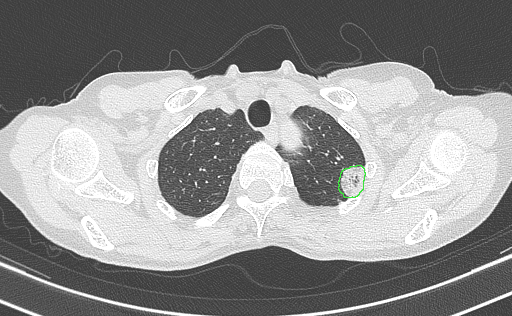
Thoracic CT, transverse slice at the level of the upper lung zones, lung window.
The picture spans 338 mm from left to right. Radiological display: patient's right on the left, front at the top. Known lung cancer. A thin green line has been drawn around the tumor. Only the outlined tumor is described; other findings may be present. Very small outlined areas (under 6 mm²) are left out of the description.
Findings: There is a lesion within the upper left lung, measuring about 2.3 x 1.7 cm on this slice. The tumor is larger on the slices below.